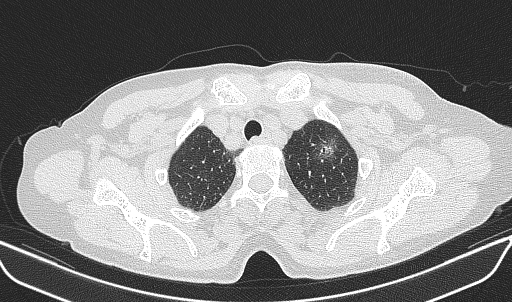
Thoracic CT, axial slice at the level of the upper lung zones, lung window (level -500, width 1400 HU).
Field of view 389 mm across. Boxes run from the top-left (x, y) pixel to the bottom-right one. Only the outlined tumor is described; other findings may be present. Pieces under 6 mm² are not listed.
A nodule is seen in the upper left lung, surrounded by aerated lung; it measures about 23 x 18 mm here. Its bounding box is (313, 137) to (337, 160). Concerning for primary lung cancer.